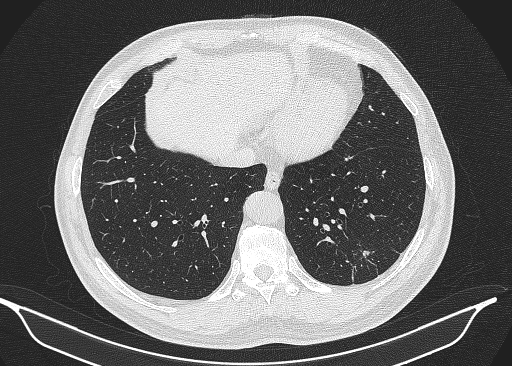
CT of the chest, 4 axial slices from top to bottom, lung window (level -500, width 1400 HU).
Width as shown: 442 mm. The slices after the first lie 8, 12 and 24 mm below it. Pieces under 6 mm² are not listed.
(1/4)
This slice shows a lesion within the lower left lung, with aerated lung around it, toward the back, about 22 x 16 mm. This slice lies near the upper end of the tumor.
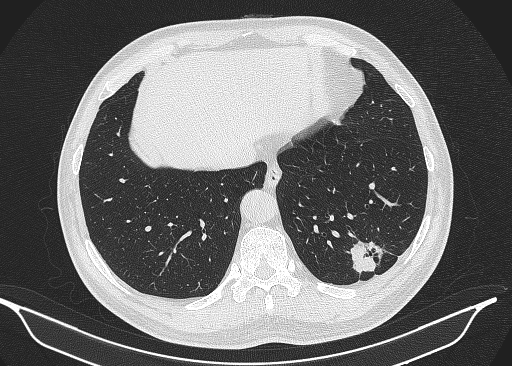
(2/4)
It measures about 32 x 31 mm on this slice.
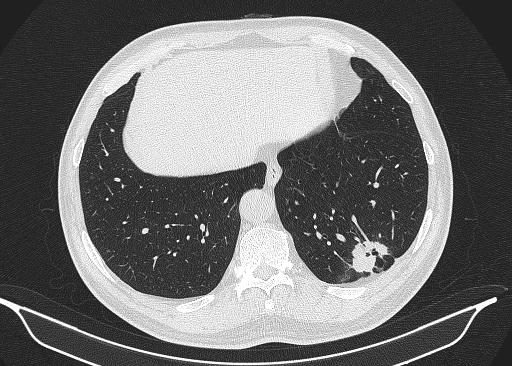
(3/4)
At this level it is about 3.5 x 2.8 cm.
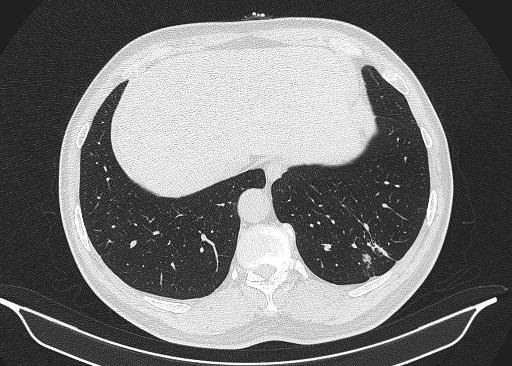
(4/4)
It measures about 24 by 14 mm on this slice. This slice lies near the lower end of the tumor.
Impression: The mass measures 3.5 x 2.8 cm at its widest and spans 32 mm craniocaudally. Primary lung cancer should be considered.